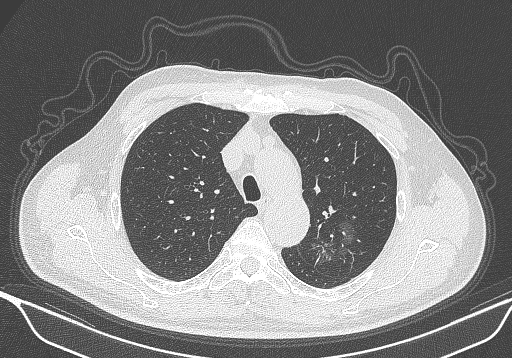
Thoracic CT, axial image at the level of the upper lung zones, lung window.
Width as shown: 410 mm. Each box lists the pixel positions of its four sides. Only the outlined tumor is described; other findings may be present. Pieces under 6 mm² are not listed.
- Findings: Three separate areas of tumor are outlined on this slice. The tumor lies within the upper left lung, with aerated lung around it, toward the back. Part 1 measures about 1.9 x 1.7 cm. Part 2 measures about 1.7 x 1.2 cm. Part 3 measures about 9 x 6 mm.
- Position: Part 1. Position: left=313, top=239, right=335, bottom=258. Part 2. It lies within left=340, top=222, right=354, bottom=242. Part 3. Its bounding box is left=340, top=244, right=347, bottom=254.
- Impression: Concerning for primary lung cancer.